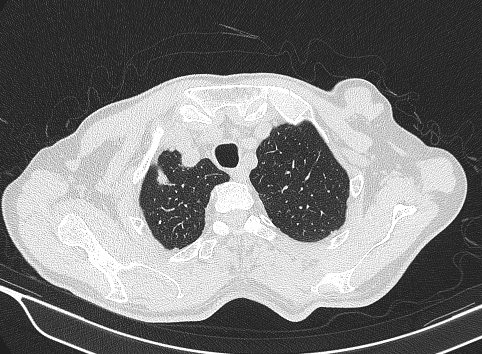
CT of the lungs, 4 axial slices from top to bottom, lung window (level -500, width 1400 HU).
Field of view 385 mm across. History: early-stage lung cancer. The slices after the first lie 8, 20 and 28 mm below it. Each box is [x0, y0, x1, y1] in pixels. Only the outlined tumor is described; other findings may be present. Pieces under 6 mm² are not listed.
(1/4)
Two separate areas of tumor are outlined on this slice. The tumor lies in the upper right lung, surrounded by aerated lung. Part 1 measures about 19 x 10 mm. Part 2 measures about 4 by 4 mm. This slice lies near the upper end of the tumor. Part 1. Its bounding box is [157, 164, 168, 186]. Part 2. Location on the image: [173, 167, 176, 171].
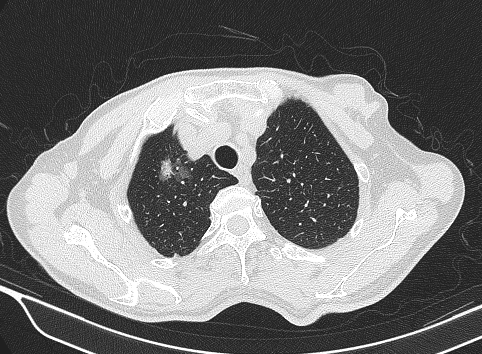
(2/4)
This slice shows a nodule in the upper right lung, surrounded by aerated lung, about 29 x 21 mm. It lies within [157, 158, 192, 182].
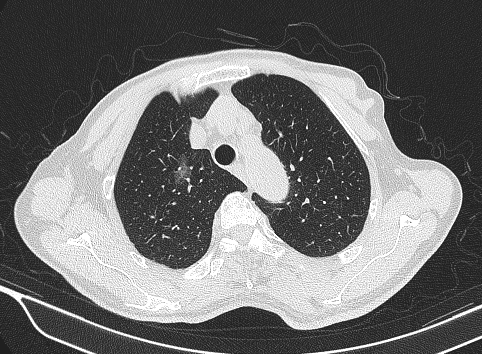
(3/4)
It measures about 2.1 x 1.7 cm on this slice. Its bounding box is [173, 161, 191, 186].
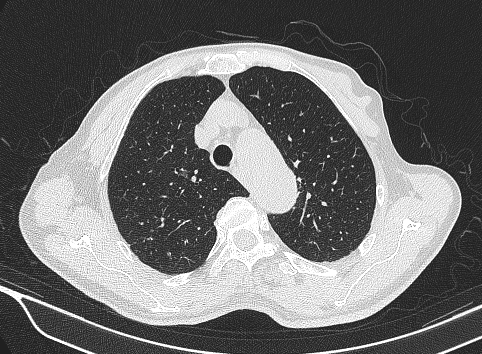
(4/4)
It measures about 1.2 x 1.0 cm on this slice. The tumor is larger on the slices above. Position: [177, 165, 188, 177].
Conclusion: The nodule measures 29 x 21 mm at its widest and spans 36 mm craniocaudally. In keeping with the known early-stage lung cancer.